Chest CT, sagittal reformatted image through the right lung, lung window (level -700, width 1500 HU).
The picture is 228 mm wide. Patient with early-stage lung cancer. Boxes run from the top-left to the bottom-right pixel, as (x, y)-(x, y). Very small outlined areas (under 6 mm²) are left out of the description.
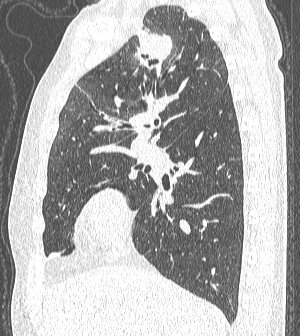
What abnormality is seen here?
A mass is seen within the upper right lung, with aerated lung around it; it measures about 35 by 32 mm here. This is the known early-stage lung cancer.
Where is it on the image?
Location on the image: (136, 28)-(172, 69).